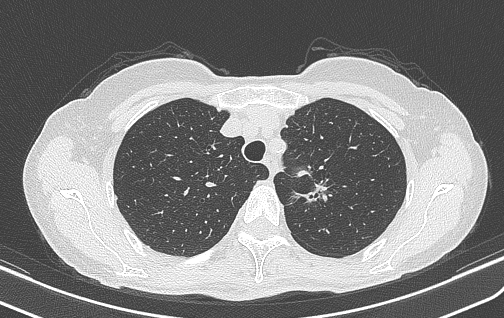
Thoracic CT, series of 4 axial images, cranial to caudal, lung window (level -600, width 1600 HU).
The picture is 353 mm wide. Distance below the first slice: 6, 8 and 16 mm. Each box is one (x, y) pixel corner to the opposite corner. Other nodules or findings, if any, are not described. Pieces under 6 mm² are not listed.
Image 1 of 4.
There is a lesion within the upper left lung, measuring about 21 x 15 mm on this slice. It lies within (298, 182) to (326, 204).
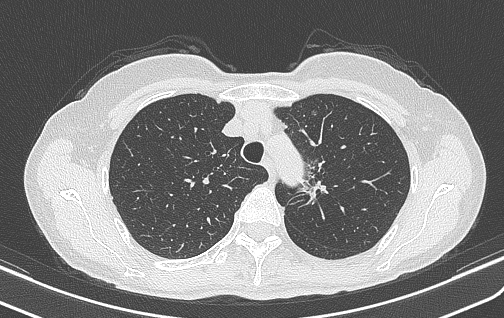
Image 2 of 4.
There is a mass in the upper left lung, measuring about 32 by 22 mm on this slice. It lies within (297, 160) to (327, 204).
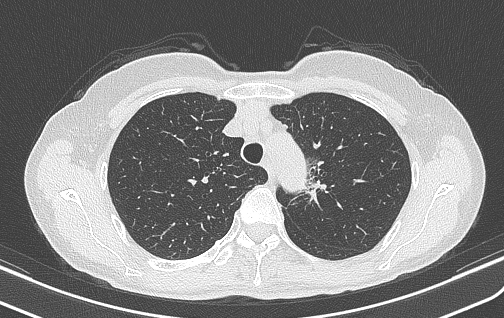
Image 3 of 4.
At this level it is about 32 x 24 mm. Position: (299, 161) to (333, 202).
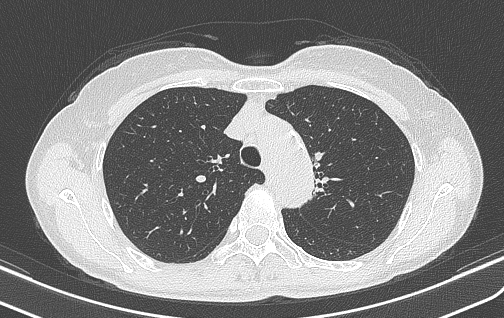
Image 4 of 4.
This slice shows a lesion within the upper left lung, about 1.5 x 1.3 cm. This slice lies near the lower end of the tumor. Location on the image: (314, 178) to (328, 195).
Impression: Mass measuring 32 x 22 mm on its widest slice and 19 mm from top to bottom, volume about 5.6 mL. Concerning for primary lung cancer.